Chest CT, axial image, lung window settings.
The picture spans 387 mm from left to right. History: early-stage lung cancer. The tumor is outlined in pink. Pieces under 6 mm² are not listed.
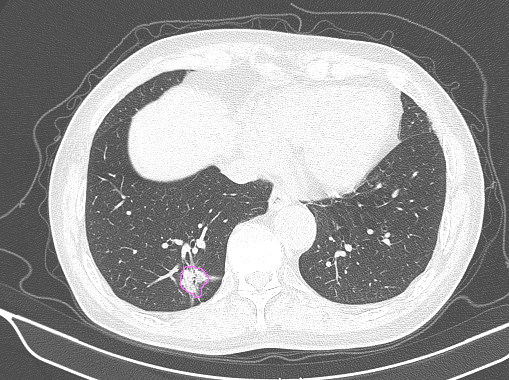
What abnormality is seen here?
This slice shows a nodule in the lower right lung, surrounded by aerated lung, posteriorly, about 25 by 21 mm. This is the known early-stage lung cancer.